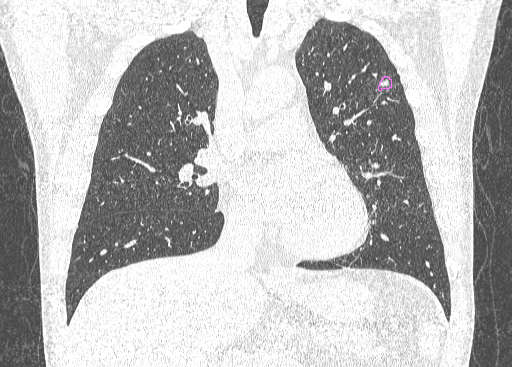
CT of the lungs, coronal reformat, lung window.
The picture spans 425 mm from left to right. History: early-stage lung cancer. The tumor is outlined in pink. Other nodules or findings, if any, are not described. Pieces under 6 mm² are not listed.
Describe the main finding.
Nodule in the upper left lung, surrounded by aerated lung, about 1.3 x 1.0 cm in this plane. In keeping with the known early-stage lung cancer.